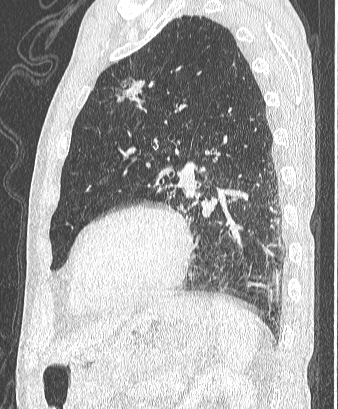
CT of the chest, sagittal reformat of the left lung, lung window.
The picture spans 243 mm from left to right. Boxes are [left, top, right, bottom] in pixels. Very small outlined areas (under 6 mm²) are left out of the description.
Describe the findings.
A nodule is seen in the upper left lung, surrounded by aerated lung, anteriorly; it measures about 2.6 x 2.3 cm here. Suspicious for primary lung cancer.
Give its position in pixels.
Its bounding box is [116, 77, 146, 102].